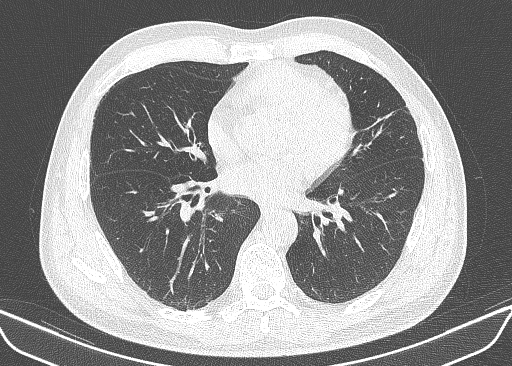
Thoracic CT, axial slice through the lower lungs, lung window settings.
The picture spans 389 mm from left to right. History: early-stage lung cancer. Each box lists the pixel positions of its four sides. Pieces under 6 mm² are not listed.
{"findings": "This slice shows a nodule in the lower right lung, surrounded by aerated lung, about 5 x 3 mm. This slice lies near the lower end of the tumor.", "position": "left=142, top=141, right=145, bottom=146."}